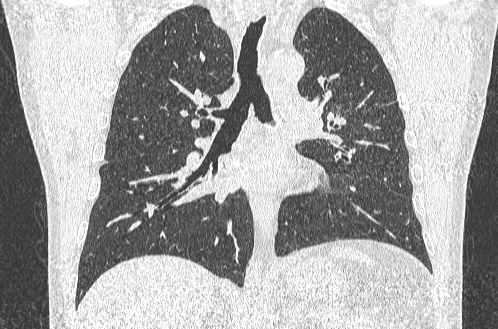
CT of the lungs, coronal reformatted image, lung window (level -600, width 1500 HU).
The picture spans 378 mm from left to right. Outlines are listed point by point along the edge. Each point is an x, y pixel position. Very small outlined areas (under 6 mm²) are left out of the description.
Findings: Lesion within the mid left lung, about 7 x 7 mm in this plane. Only the margin of the tumor lies in this plane. Outline: 324,129 329,130 330,133 328,136 323,135 322,132.